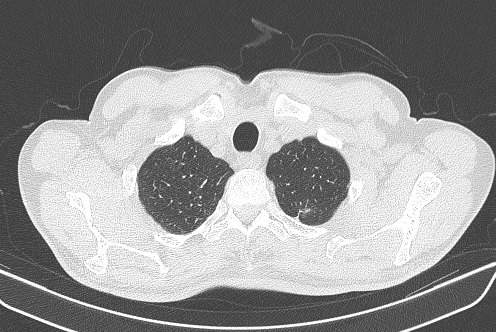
Chest CT, 5 axial slices from top to bottom, lung window.
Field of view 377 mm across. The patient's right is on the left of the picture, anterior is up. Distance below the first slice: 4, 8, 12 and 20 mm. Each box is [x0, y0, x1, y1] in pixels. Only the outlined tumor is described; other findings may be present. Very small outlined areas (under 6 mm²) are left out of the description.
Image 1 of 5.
A nodule is seen in the upper left lung, surrounded by aerated lung; it measures about 9 x 8 mm here. This slice lies near the upper end of the tumor. Location on the image: [299, 207, 310, 217].
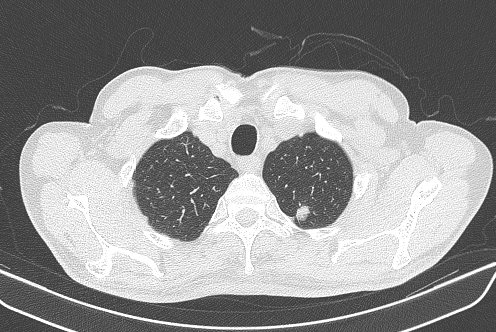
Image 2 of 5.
It measures about 14 x 12 mm on this slice. It lies within [295, 205, 310, 221].
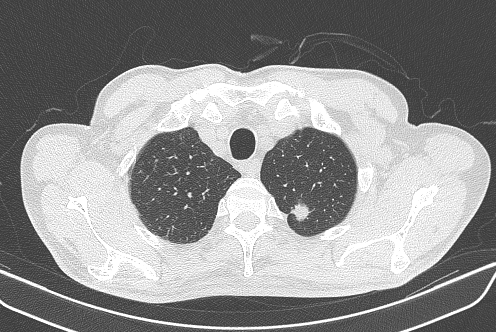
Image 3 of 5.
There is a solid nodule within the upper left lung, toward the back, measuring about 15 by 14 mm on this slice.
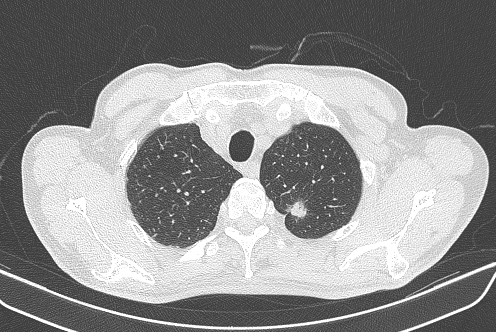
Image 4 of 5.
This slice shows a solid nodule in the upper left lung, about 19 by 15 mm.
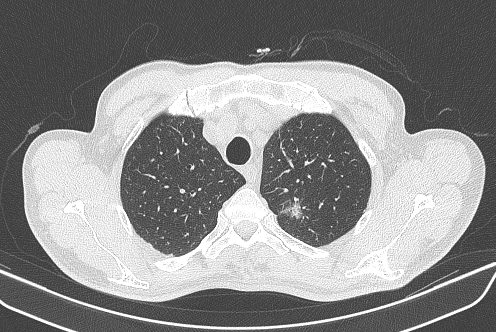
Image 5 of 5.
It measures about 1.5 x 1.2 cm on this slice. It lies within [285, 203, 302, 218].
Summary: Solid nodule measuring 19 x 15 mm on its widest slice and 24 mm from top to bottom, volume about 2.9 mL. Suspicious for primary lung cancer.